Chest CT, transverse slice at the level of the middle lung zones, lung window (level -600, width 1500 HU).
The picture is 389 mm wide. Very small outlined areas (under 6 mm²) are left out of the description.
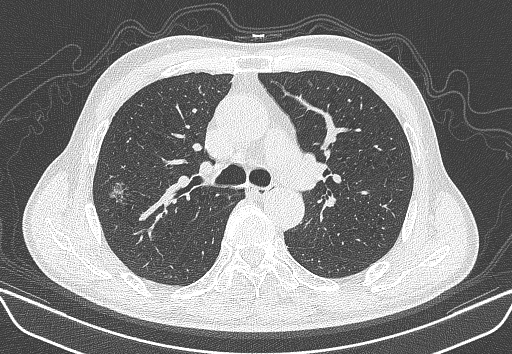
A nodule is seen in the mid right lung, surrounded by aerated lung; it measures about 19 x 17 mm here. Suspicious for primary lung cancer.